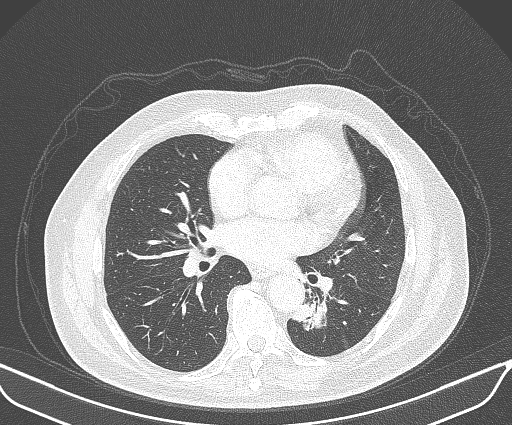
CT of the lungs, axial image at the level of the middle lung zones, lung window.
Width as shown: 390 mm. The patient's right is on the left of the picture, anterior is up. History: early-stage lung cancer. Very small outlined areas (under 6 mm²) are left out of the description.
- Findings: A solid lesion is seen in the mid left lung, posteriorly; it measures about 25 by 22 mm here.
- Impression: This is the known early-stage lung cancer.